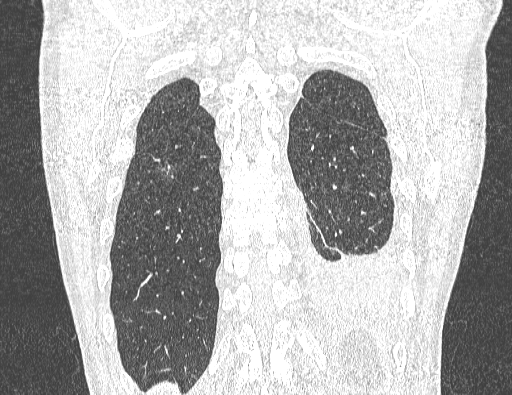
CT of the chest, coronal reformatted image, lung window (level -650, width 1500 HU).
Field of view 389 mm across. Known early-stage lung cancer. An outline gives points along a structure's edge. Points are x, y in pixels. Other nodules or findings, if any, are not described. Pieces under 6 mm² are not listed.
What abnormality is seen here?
Ground-glass nodule in the mid right lung, surrounded by aerated lung, about 20 by 18 mm in this plane. In keeping with the known early-stage lung cancer.
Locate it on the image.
Its outline runs through 160,159 162,161 163,159 170,159 171,162 176,162 175,174 172,178 165,179 164,181 162,181 160,179 160,176 157,173 154,173 153,168 158,165 158,162.